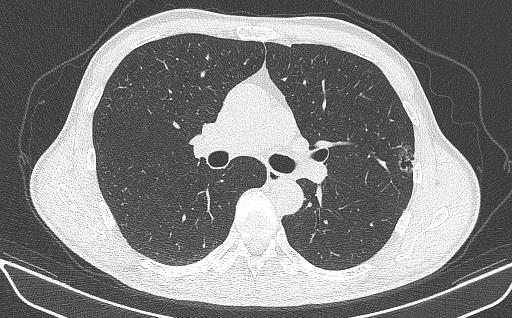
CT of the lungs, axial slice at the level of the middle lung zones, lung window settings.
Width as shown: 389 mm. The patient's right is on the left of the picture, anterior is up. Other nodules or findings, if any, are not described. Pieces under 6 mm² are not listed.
{"findings": "This slice shows a pure ground-glass nodule in the mid left lung, about 22 by 14 mm.", "impression": "Primary lung cancer should be considered."}